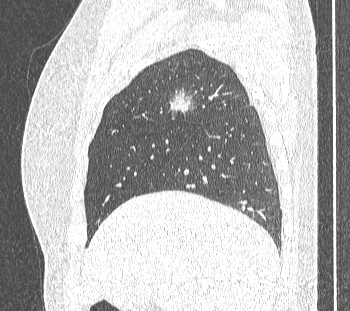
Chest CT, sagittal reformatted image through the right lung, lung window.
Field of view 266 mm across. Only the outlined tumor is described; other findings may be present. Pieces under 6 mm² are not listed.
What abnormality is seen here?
There is a nodule within the mid right lung, with aerated lung around it, measuring about 21 by 18 mm on this plane. Primary lung cancer should be considered.